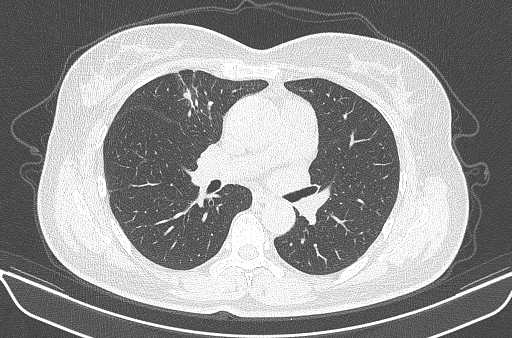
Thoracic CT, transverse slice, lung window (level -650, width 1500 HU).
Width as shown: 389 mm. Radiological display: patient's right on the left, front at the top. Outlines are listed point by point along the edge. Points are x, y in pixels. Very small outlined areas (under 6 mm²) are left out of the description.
- Findings: Nodule within the mid right lung, with aerated lung around it, toward the front, about 1.9 x 1.5 cm in this plane.
- Position: Its outline runs through 197,86 198,87 197,94 199,98 197,101 199,102 200,105 197,108 195,107 191,108 187,100 183,97 182,90 184,88 192,88.
- Impression: Concerning for primary lung cancer.